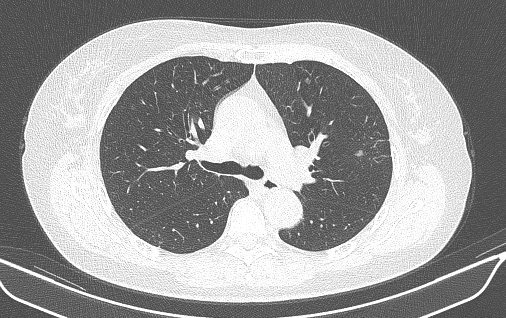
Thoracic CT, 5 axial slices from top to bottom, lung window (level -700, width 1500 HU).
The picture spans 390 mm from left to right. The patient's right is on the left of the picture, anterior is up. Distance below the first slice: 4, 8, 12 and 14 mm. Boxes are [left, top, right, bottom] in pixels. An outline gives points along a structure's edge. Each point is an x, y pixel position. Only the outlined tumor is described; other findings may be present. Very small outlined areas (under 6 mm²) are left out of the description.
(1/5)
Lesion within the mid left lung, with aerated lung around it, about 8 by 7 mm in this plane. This slice lies near the upper end of the tumor. Its bounding box is [354, 148, 363, 156].
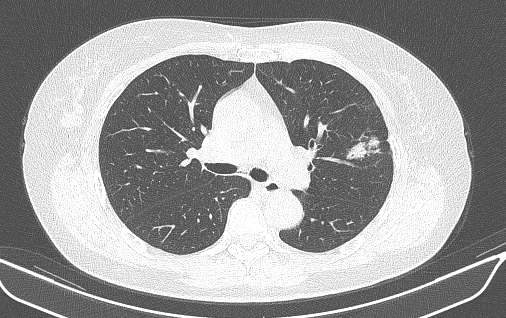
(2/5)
The solid lesion measures about 28 x 18 mm here. It lies within [346, 136, 379, 160].
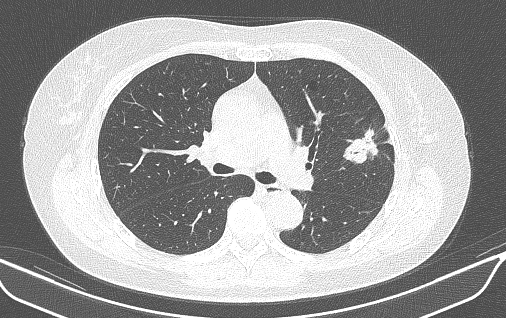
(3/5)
The solid mass measures about 31 by 21 mm here. Its edge follows 369,129 375,134 373,138 375,143 374,145 377,147 379,152 376,155 371,154 367,156 364,161 353,164 352,160 344,157 343,154 353,141 357,138 358,140 359,137 360,139 363,137 365,132.
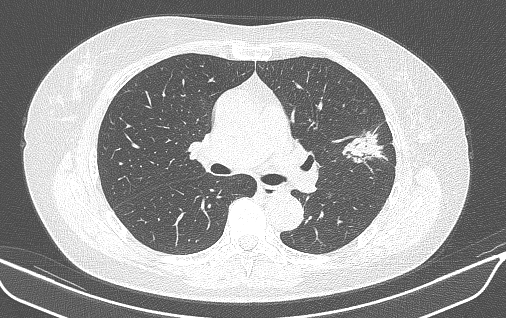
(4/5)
It measures about 32 by 25 mm on this slice. It lies within [342, 131, 383, 162].
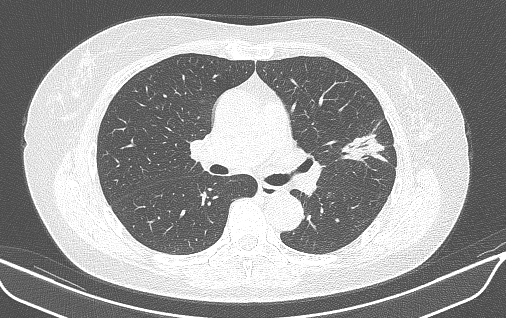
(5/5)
It measures about 33 by 22 mm on this slice. It lies within [342, 133, 383, 161].
Conclusion: The solid mass measures 3.2 x 2.5 cm at its widest and spans 20 mm craniocaudally. Suspicious for primary lung cancer.